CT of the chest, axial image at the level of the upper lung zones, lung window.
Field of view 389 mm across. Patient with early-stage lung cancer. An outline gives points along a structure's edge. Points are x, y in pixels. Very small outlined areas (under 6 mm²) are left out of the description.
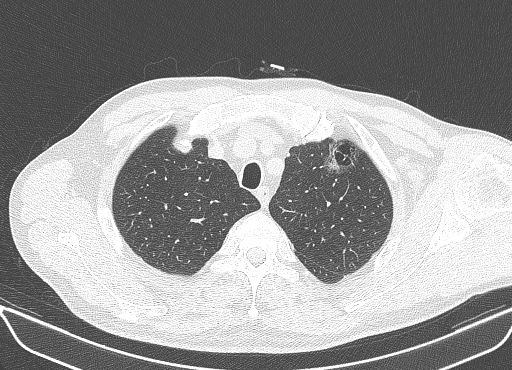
{"findings": "There is a mass within the upper left lung, anteriorly, measuring about 3.2 x 2.6 cm on this slice.", "position": "Its outline runs through 335,140 337,141 346,140 357,146 360,150 360,158 358,162 345,173 343,174 340,173 337,175 327,172 324,170 322,166 325,156 329,154 328,145 329,143.", "impression": "In keeping with the known early-stage lung cancer."}